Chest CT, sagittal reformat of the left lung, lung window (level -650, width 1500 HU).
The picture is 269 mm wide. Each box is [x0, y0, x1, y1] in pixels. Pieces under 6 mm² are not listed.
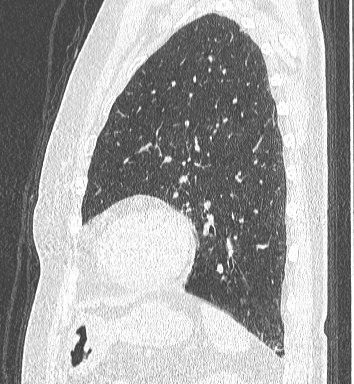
On this image: A nodule is seen within the upper left lung, with aerated lung around it; it measures about 5 x 3 mm here. Only the margin of the tumor lies in this plane. Its bounding box is [209, 54, 212, 60].